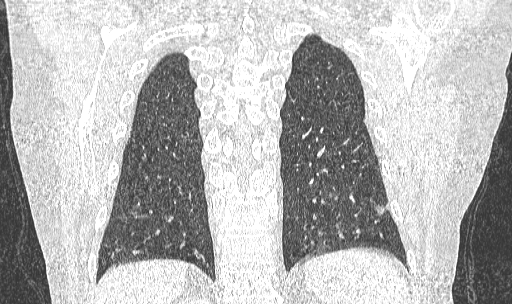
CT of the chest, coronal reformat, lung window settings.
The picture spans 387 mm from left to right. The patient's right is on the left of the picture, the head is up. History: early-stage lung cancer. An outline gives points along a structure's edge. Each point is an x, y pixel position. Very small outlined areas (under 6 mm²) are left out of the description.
On this image: There is a nodule within the lower left lung, measuring about 14 by 10 mm on this plane. Outline: 373,205 376,206 379,205 381,206 382,209 384,208 384,206 385,208 387,208 387,213 384,213 383,216 378,216 377,213 376,215 374,211 371,211 371,206.
Conclusion: This is the known early-stage lung cancer.